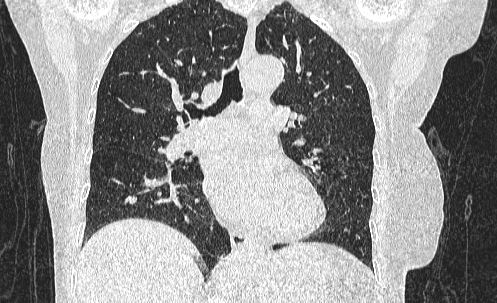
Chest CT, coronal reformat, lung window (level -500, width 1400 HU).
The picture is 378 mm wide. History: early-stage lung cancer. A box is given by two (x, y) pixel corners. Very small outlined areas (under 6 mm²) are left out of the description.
There is a nodule within the upper left lung, with aerated lung around it, measuring about 10 by 8 mm on this plane. Location on the image: (286, 12)-(297, 23). This is the known early-stage lung cancer.